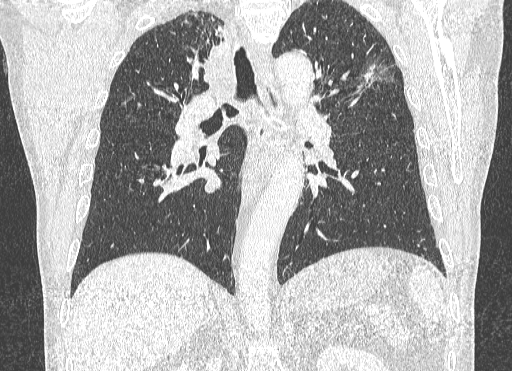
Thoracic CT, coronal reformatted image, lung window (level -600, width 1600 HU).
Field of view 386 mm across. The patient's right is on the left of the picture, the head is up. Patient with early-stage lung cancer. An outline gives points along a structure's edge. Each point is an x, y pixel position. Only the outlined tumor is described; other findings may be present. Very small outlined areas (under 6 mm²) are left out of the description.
FINDINGS: Mass within the upper left lung, with aerated lung around it, about 34 x 27 mm in this plane. Its outline runs through 370,57 373,58 377,64 388,66 387,76 394,76 393,81 392,83 381,83 380,81 377,91 374,91 372,88 370,91 364,92 363,97 359,98 357,97 358,86 355,76 362,71 362,65.
Summary: In keeping with the known early-stage lung cancer.